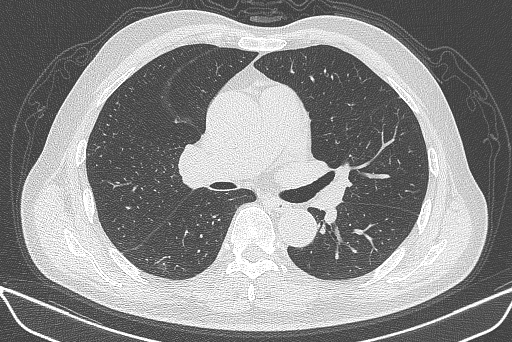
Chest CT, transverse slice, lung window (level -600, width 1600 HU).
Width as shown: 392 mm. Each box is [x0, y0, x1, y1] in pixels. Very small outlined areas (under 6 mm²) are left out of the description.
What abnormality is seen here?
This slice shows a nodule in the mid right lung, surrounded by aerated lung, toward the back, about 14 by 8 mm. Primary lung cancer should be considered.
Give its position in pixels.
Its bounding box is [153, 260, 169, 270].